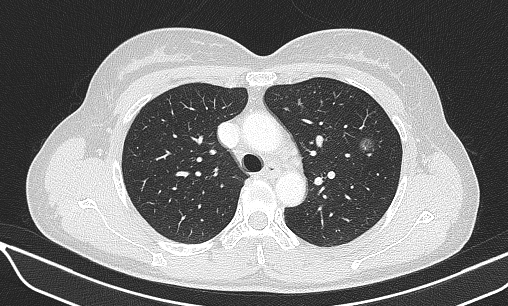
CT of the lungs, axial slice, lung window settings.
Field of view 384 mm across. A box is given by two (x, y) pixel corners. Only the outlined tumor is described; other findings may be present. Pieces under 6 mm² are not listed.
{"findings": "There is a nodule in the left lung, surrounded by aerated lung, measuring about 14 x 13 mm on this slice.", "position": "(358, 135)-(374, 152).", "impression": "Primary lung cancer should be considered."}